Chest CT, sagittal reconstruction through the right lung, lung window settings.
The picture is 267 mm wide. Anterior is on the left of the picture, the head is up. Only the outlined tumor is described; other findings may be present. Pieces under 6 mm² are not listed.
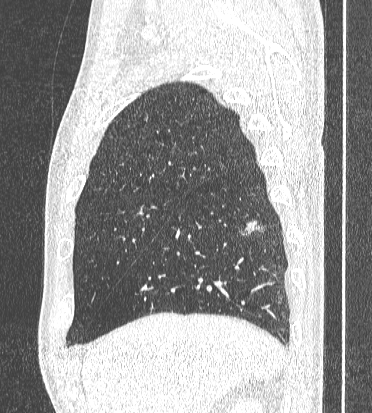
Description: This plane shows a nodule in the lower right lung, surrounded by aerated lung, posteriorly, about 16 by 13 mm.
IMPRESSION: Suspicious for primary lung cancer.